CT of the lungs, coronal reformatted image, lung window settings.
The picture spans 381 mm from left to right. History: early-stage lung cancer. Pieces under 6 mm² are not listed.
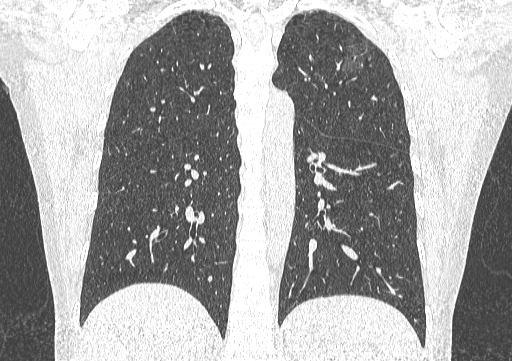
Description: A nodule is seen within the upper left lung, with aerated lung around it; it measures about 28 by 18 mm here.
Summary: This is the known early-stage lung cancer.